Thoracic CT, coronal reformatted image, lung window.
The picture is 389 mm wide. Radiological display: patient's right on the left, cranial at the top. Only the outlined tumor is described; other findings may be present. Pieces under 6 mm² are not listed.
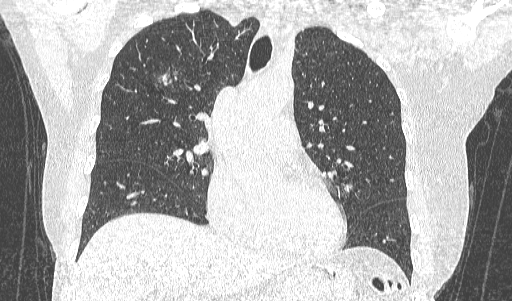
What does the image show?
This plane shows a nodule in the upper right lung, surrounded by aerated lung, about 19 x 13 mm. Primary lung cancer should be considered.